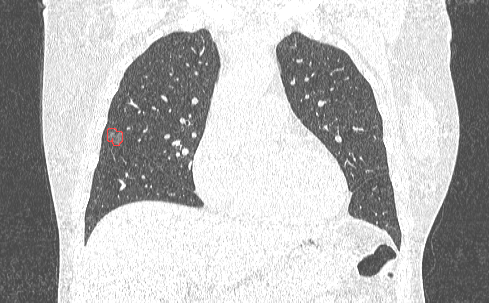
CT of the lungs, coronal reconstruction, lung window (level -700, width 1500 HU).
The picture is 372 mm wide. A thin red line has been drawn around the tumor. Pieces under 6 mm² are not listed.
FINDINGS: A nodule is seen within the mid right lung, with aerated lung around it; it measures about 14 by 12 mm here.
Summary: Suspicious for primary lung cancer.